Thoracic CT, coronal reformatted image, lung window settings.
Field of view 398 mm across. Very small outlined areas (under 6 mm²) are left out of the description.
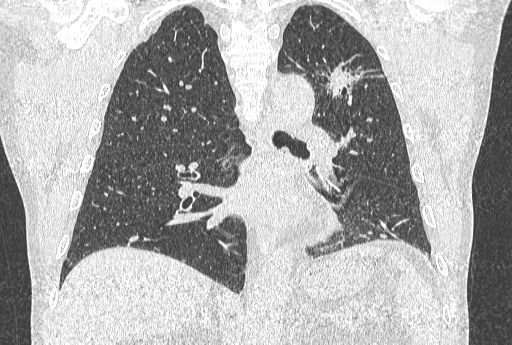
Description: Mass in the upper left lung, surrounded by aerated lung, about 35 by 31 mm in this plane.
Conclusion: Primary lung cancer should be considered.